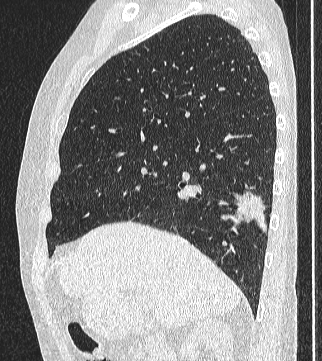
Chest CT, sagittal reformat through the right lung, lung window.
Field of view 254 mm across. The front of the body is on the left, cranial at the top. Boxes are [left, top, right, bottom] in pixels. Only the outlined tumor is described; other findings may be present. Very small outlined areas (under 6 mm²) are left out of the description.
There is a nodule in the lower right lung, surrounded by aerated lung, toward the back, measuring about 30 x 25 mm on this plane. Position: [234, 193, 265, 223]. Concerning for primary lung cancer.